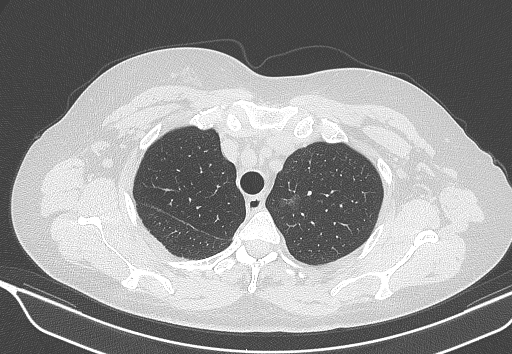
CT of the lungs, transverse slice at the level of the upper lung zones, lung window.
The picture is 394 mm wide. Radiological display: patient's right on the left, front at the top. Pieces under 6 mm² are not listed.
Description: There is a nodule within the upper left lung, measuring about 1.7 x 1.2 cm on this slice.
Summary: Primary lung cancer should be considered.